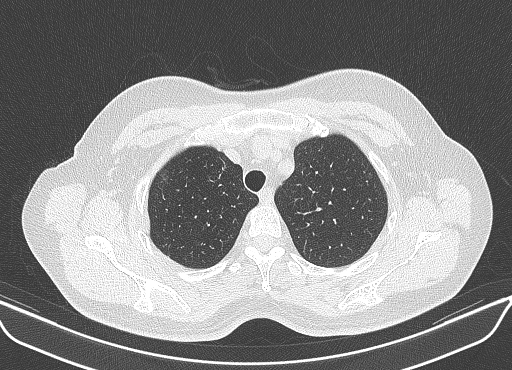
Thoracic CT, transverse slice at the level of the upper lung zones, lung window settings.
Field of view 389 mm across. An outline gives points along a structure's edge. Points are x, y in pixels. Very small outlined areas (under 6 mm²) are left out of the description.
On this image: Nodule within the upper right lung, with aerated lung around it, about 11 by 7 mm in this plane. Its outline runs through 164,170 167,170 168,175 172,178 172,181 169,183 166,182 163,178.
IMPRESSION: Suspicious for primary lung cancer.